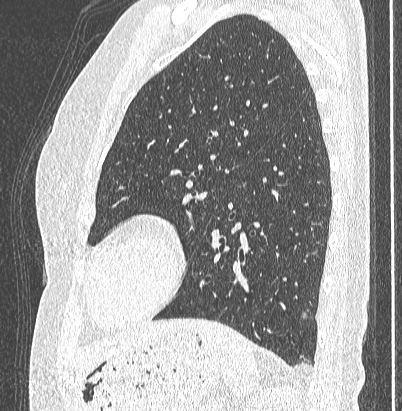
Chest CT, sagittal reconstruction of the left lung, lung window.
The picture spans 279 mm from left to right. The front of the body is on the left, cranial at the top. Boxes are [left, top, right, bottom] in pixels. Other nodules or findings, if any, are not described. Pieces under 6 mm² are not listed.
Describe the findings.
There is a nodule in the lower left lung, surrounded by aerated lung, posteriorly, measuring about 8 x 7 mm on this plane. This plane passes near the tumor's edge.
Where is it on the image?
Position: [302, 313, 312, 319].